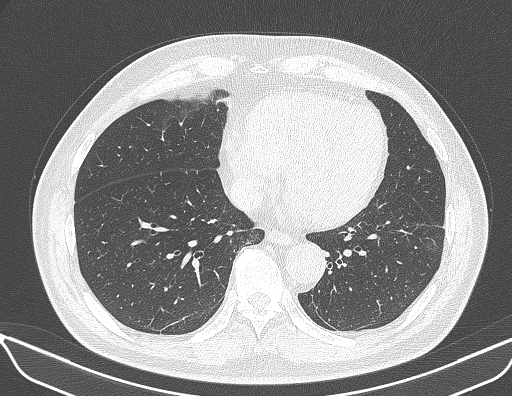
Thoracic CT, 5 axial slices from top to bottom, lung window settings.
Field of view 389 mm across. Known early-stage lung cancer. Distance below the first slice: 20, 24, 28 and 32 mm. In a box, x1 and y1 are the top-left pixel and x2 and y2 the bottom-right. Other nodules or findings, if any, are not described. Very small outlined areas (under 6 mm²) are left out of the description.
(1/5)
There is a lesion in the lower left lung, surrounded by aerated lung, measuring about 11 x 9 mm on this slice. The tumor is larger on the slices below. Location on the image: x1=429 y1=236 x2=438 y2=247.
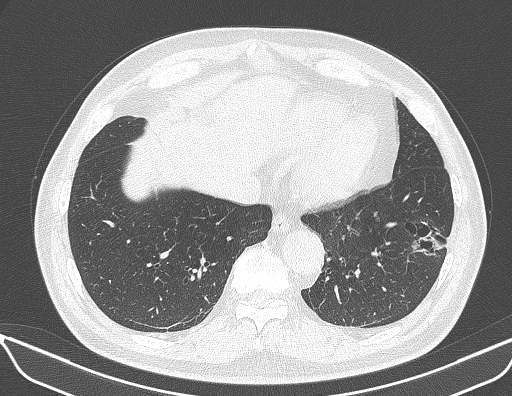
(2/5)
At this level it is about 3.7 x 2.8 cm. Location on the image: x1=404 y1=216 x2=445 y2=258.
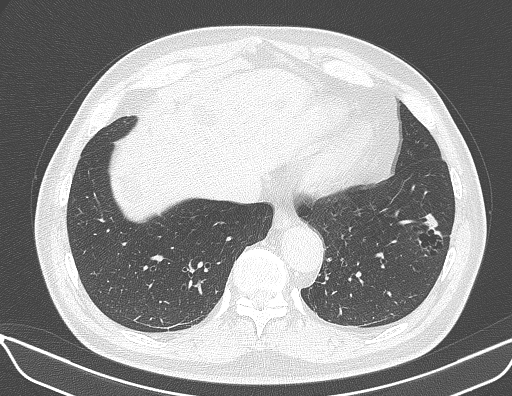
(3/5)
At this level it is about 3.5 x 2.5 cm. Location on the image: x1=409 y1=214 x2=442 y2=255.
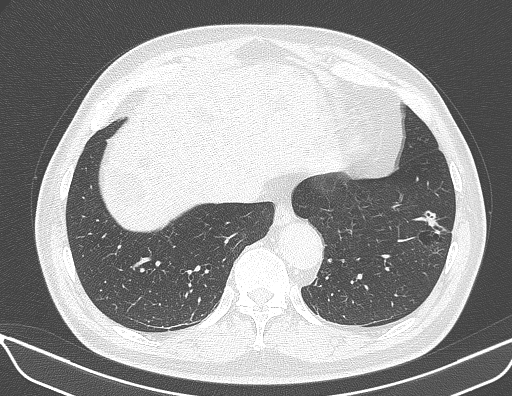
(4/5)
The lesion measures about 30 x 24 mm here. Its bounding box is x1=412 y1=211 x2=442 y2=246.
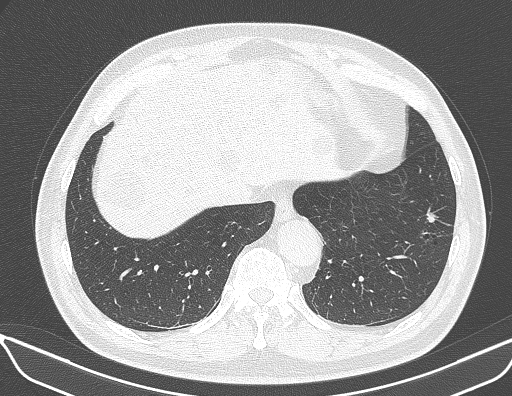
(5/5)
The outlined tumor is cut in two separate parts on this slice. The tumor lies in the lower left lung, surrounded by aerated lung. Part 1 measures about 16 by 11 mm. Part 2 measures about 6 by 6 mm. The tumor is larger on the slices above. Part 1. Location on the image: x1=420 y1=230 x2=439 y2=242. Part 2. Position: x1=427 y1=216 x2=433 y2=221.
Summary: Mass measuring 41 by 31 mm on its widest slice and 38 mm from top to bottom, volume about 16 mL. This is the known early-stage lung cancer.